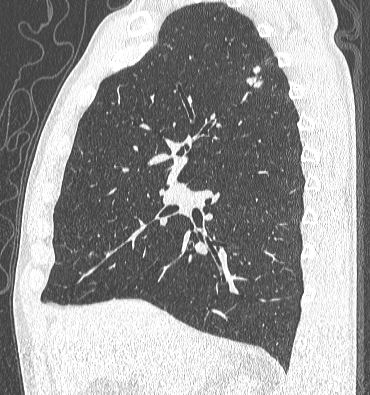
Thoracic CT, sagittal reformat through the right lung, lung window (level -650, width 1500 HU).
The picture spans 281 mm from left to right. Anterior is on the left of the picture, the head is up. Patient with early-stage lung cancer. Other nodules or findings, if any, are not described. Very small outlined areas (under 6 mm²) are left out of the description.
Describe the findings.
There is a nodule in the upper right lung, surrounded by aerated lung, posteriorly, measuring about 18 by 11 mm on this plane. This plane passes near the tumor's edge.